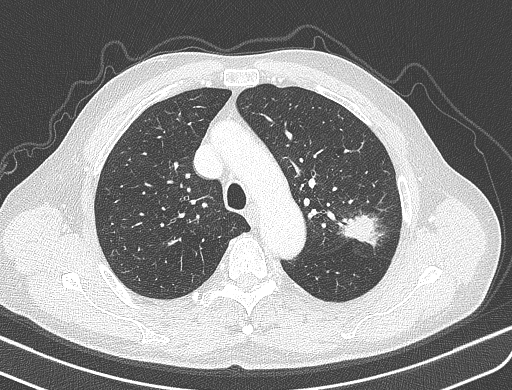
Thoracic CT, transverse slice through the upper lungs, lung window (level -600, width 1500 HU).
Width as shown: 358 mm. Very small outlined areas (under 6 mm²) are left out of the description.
Description: This slice shows a solid mass within the upper left lung, with aerated lung around it, about 38 x 24 mm.
Conclusion: Concerning for primary lung cancer.